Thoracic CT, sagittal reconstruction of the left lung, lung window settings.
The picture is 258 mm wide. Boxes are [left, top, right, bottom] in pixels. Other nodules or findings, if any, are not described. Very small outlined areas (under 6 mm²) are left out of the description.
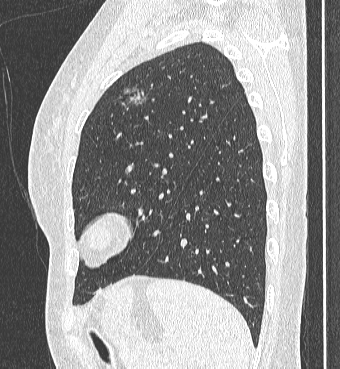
Nodule in the upper left lung, surrounded by aerated lung, about 2.4 x 1.7 cm in this plane. It lies within [116, 87, 146, 106]. Suspicious for primary lung cancer.